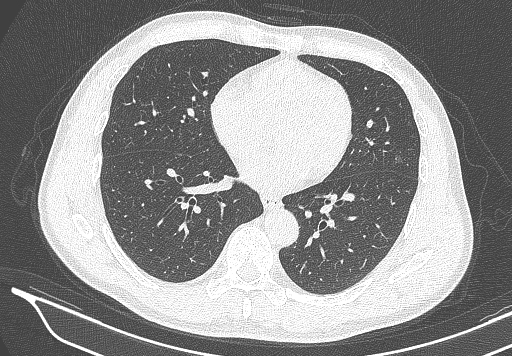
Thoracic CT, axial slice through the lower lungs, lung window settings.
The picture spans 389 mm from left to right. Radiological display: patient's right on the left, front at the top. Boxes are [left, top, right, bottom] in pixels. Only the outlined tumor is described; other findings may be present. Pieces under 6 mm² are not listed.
Description: Nodule in the lower left lung, surrounded by aerated lung, about 10 by 9 mm in this plane. It lies within [390, 152, 401, 162].
Conclusion: Concerning for primary lung cancer.